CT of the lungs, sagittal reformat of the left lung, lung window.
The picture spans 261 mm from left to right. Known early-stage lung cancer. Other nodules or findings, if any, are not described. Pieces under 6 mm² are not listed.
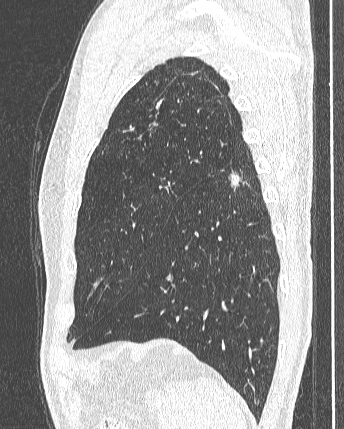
This plane shows a nodule within the mid left lung, with aerated lung around it, toward the back, about 18 x 16 mm. In keeping with the known early-stage lung cancer.